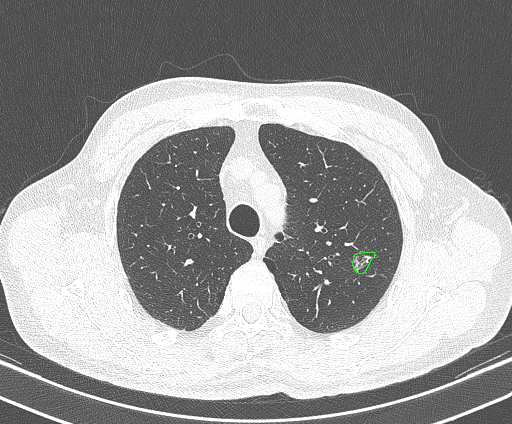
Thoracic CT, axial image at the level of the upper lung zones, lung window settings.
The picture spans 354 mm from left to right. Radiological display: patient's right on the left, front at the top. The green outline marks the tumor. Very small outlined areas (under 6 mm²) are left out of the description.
Nodule within the upper left lung, with aerated lung around it, about 17 x 13 mm in this plane. Concerning for primary lung cancer.